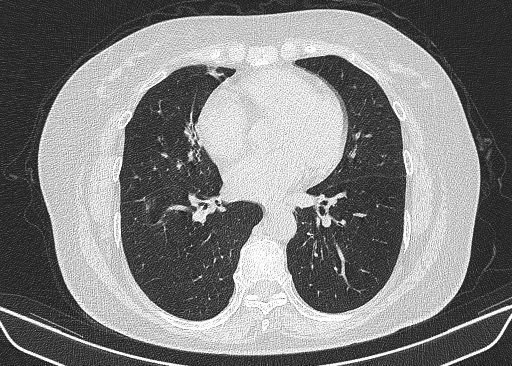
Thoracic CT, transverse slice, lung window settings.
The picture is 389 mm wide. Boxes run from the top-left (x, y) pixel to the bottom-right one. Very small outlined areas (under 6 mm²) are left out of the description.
On this image: There is a nodule within the right lung, with aerated lung around it, measuring about 14 by 8 mm on this slice. Its bounding box is (144, 199) to (157, 213).
Impression: Primary lung cancer should be considered.